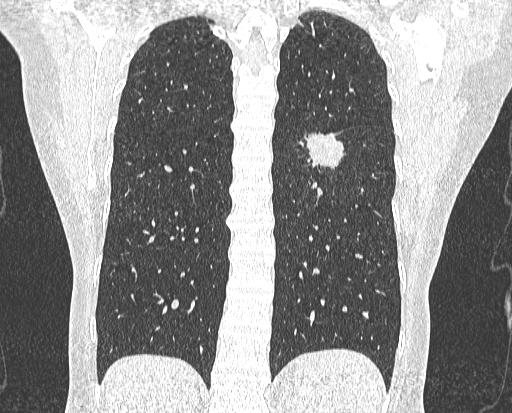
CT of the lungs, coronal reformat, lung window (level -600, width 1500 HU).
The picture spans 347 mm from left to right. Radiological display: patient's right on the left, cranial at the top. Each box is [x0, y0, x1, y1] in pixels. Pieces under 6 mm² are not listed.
A solid nodule is seen within the mid left lung, with aerated lung around it; it measures about 29 x 25 mm here. Position: [307, 133, 344, 166]. Primary lung cancer should be considered.